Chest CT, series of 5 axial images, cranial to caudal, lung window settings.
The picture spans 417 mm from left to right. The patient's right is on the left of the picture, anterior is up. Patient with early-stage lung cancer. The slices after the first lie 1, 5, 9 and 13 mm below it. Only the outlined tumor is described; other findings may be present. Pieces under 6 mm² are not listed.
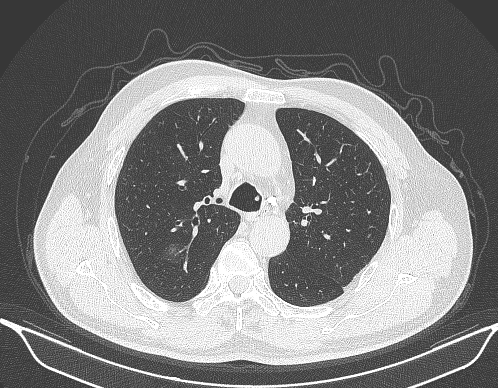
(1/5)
This slice shows a pure ground-glass nodule in the right lung, surrounded by aerated lung, posteriorly, about 19 x 15 mm.
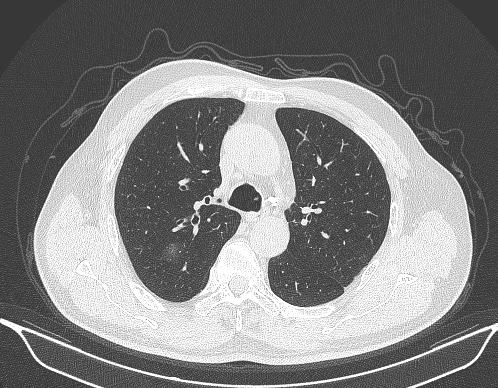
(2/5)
It measures about 1.8 x 1.7 cm on this slice.
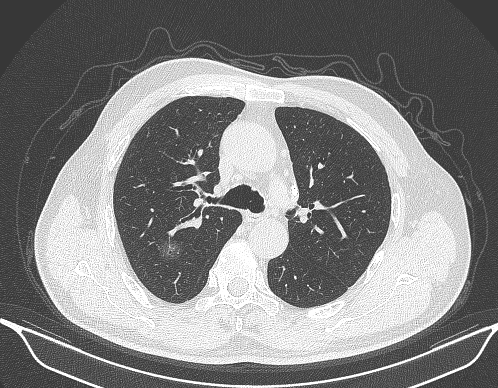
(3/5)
At this level it is about 22 x 21 mm.
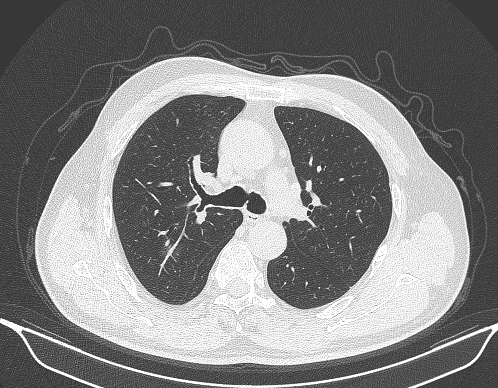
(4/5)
It measures about 18 by 18 mm on this slice.
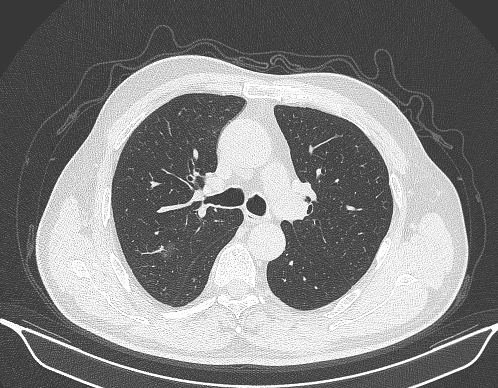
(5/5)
It measures about 1.6 x 1.3 cm on this slice.
IMPRESSION: Pure ground-glass nodule measuring 2.2 x 2.1 cm on its widest slice and 21 mm from top to bottom, volume about 3.6 mL. This is the known early-stage lung cancer.